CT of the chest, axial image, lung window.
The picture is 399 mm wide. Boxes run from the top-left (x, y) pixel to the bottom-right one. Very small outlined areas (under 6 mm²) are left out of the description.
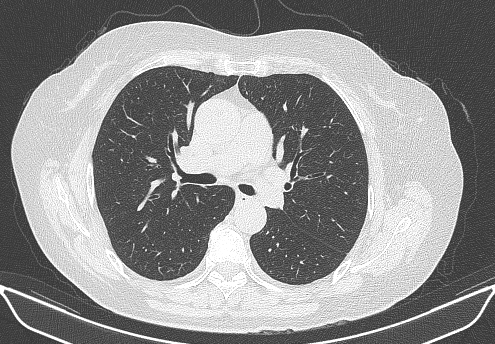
On this image: This slice shows a nodule within the mid left lung, with aerated lung around it, anteriorly, about 8 by 6 mm. This slice lies near the lower end of the tumor. Position: (288, 127) to (296, 132).